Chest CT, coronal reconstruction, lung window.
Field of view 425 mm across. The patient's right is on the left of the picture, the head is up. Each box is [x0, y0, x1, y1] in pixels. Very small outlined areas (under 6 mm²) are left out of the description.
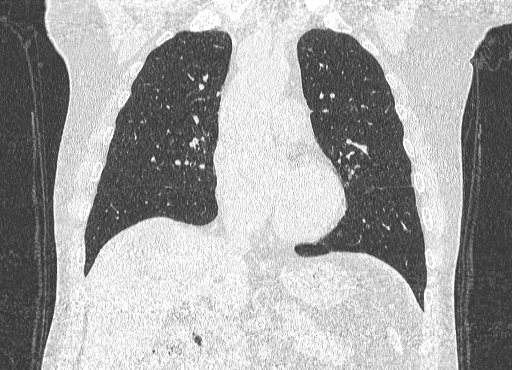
A nodule is seen within the left lung, with aerated lung around it; it measures about 12 x 7 mm here. This plane passes near the tumor's edge. Its bounding box is [346, 104, 359, 111].